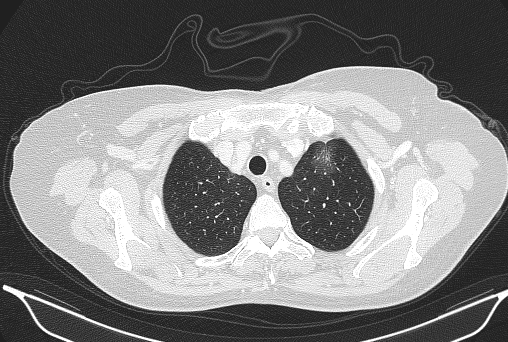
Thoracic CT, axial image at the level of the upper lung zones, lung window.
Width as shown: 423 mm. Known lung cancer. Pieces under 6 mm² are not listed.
Findings: There is a mass in the upper left lung, toward the front, measuring about 3.1 x 2.4 cm on this slice.
Summary: This is the known lung cancer.